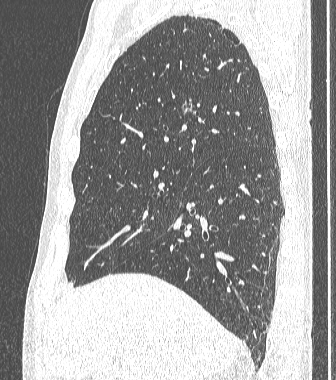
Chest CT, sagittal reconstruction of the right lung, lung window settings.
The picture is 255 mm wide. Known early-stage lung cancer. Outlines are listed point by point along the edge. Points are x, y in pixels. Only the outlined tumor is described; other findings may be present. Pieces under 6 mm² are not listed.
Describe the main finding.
There is a nodule in the upper right lung, surrounded by aerated lung, measuring about 17 x 10 mm on this plane. In keeping with the known early-stage lung cancer.
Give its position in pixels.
Outline: 188,96 193,96 192,108 190,109 189,114 182,114 182,104 184,103 184,100 186,97.